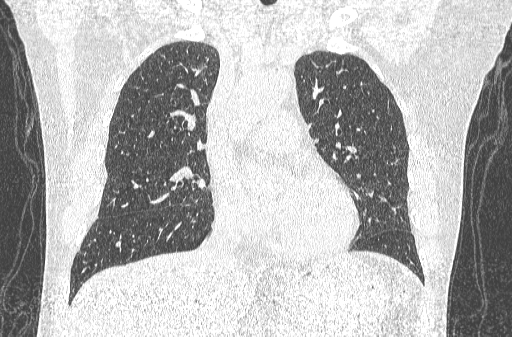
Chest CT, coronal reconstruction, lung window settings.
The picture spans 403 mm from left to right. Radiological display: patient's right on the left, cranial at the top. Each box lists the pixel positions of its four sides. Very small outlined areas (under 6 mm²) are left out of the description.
Description: This plane shows a nodule within the upper right lung, with aerated lung around it, about 1.2 x 1.0 cm. Its bounding box is left=191, top=65, right=205, bottom=76.
Summary: Concerning for primary lung cancer.